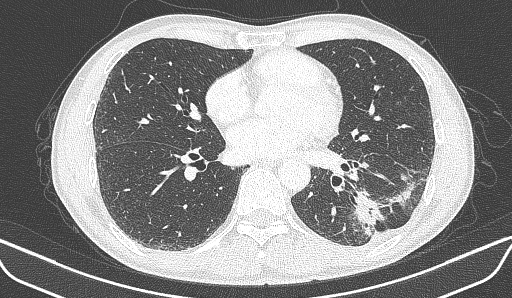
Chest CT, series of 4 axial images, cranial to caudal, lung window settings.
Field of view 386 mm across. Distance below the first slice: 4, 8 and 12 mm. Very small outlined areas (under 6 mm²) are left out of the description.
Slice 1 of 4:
This slice shows a mass within the left lung, with aerated lung around it, toward the back, about 32 x 23 mm.
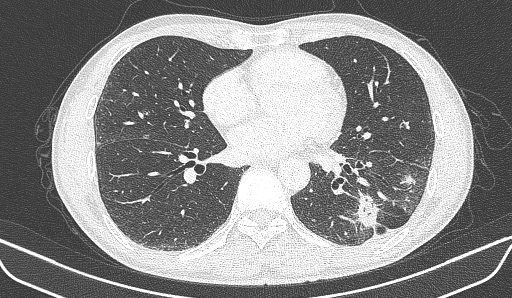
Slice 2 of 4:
The lesion measures about 28 by 19 mm here.
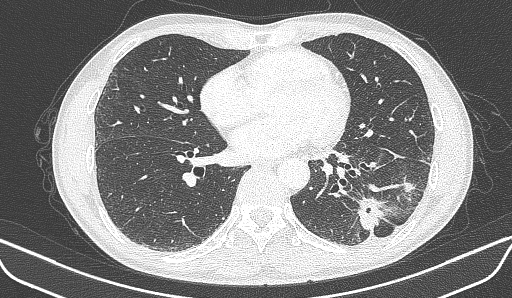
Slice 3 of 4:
The lesion measures about 2.7 x 2.1 cm here.
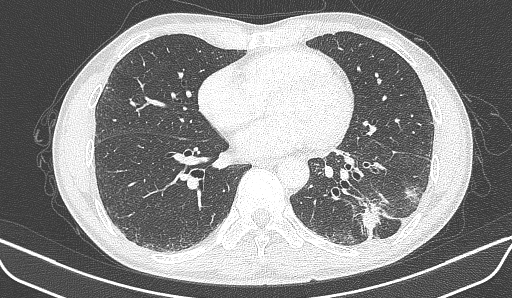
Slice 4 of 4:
This slice shows a lesion in the lower left lung, posteriorly, about 26 by 18 mm.
Summary: The mass measures 32 x 23 mm at its widest and spans 21 mm craniocaudally. Concerning for primary lung cancer.